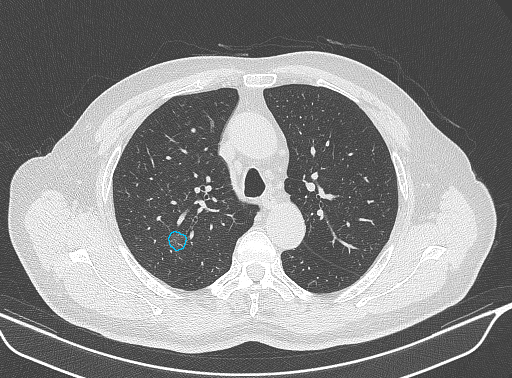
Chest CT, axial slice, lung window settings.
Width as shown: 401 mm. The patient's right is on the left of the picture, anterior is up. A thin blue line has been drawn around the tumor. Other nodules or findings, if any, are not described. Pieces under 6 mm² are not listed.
{"findings": "There is a nodule within the upper right lung, with aerated lung around it, posteriorly, measuring about 14 x 13 mm on this slice.", "impression": "Suspicious for primary lung cancer."}